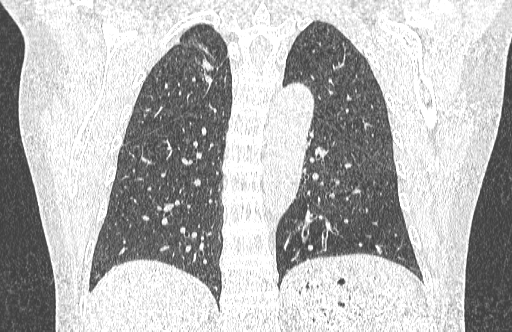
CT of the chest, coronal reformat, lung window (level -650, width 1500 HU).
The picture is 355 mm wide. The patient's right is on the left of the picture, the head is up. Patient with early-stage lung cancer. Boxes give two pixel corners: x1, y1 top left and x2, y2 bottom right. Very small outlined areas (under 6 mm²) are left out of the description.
Two separate areas of tumor are outlined on this plane. The tumor lies within the upper right lung. Part 1 measures about 18 x 13 mm. Part 2 measures about 8 by 8 mm. Only the margin of the tumor lies in this plane. Part 1. It lies within x1=199 y1=55 x2=218 y2=78. Part 2. It lies within x1=195 y1=40 x2=204 y2=49.